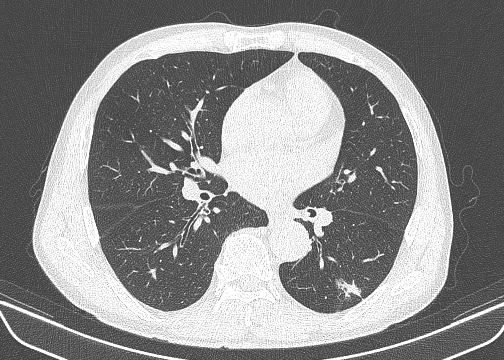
CT of the lungs, axial slice through the mid lungs, lung window settings.
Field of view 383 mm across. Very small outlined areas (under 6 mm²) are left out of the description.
Findings: This slice shows a solid nodule within the mid left lung, with aerated lung around it, posteriorly, about 2.2 x 1.3 cm.
Impression: Suspicious for primary lung cancer.